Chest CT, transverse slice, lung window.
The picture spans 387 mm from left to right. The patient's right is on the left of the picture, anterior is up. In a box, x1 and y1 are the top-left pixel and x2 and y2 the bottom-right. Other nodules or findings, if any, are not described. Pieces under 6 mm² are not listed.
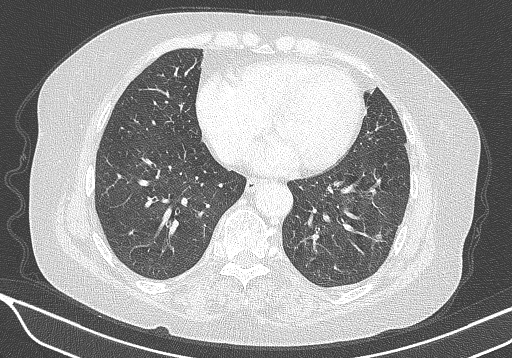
{"findings": "There is a nodule in the lower left lung, surrounded by aerated lung, toward the back, measuring about 18 x 11 mm on this slice.", "position": "x1=372 y1=229 x2=386 y2=251.", "impression": "Primary lung cancer should be considered."}